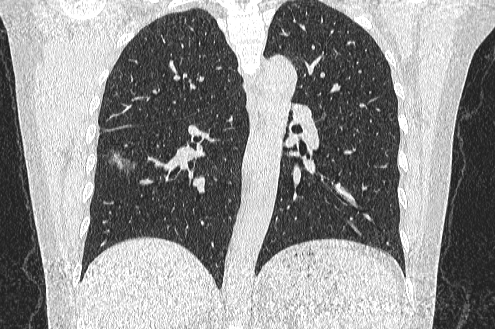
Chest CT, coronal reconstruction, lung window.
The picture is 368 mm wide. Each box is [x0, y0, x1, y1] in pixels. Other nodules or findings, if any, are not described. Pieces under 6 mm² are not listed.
Description: Nodule in the right lung, surrounded by aerated lung, about 2.4 x 1.8 cm in this plane. It lies within [109, 149, 135, 170].
IMPRESSION: Suspicious for primary lung cancer.